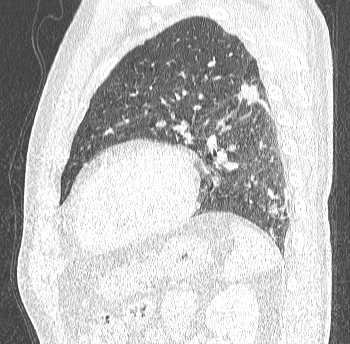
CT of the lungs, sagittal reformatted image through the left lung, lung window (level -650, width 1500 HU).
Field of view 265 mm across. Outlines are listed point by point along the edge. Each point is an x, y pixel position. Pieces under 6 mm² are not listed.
- Findings: Lesion in the left lung, surrounded by aerated lung, posteriorly, about 22 x 19 mm in this plane.
- Position: (244, 78) (249, 78) (249, 81) (251, 83) (256, 83) (258, 89) (260, 100) (256, 101) (254, 104) (251, 105) (244, 105) (242, 102) (237, 102) (235, 98) (240, 90) (240, 87) (243, 85).
- Impression: Suspicious for primary lung cancer.